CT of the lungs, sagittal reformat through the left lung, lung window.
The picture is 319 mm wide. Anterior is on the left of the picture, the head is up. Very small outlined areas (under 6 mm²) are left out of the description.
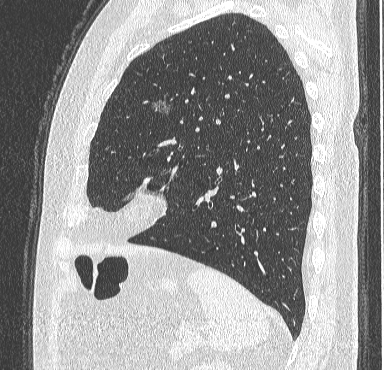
Nodule in the left lung, surrounded by aerated lung, anteriorly, about 19 by 15 mm in this plane. Primary lung cancer should be considered.